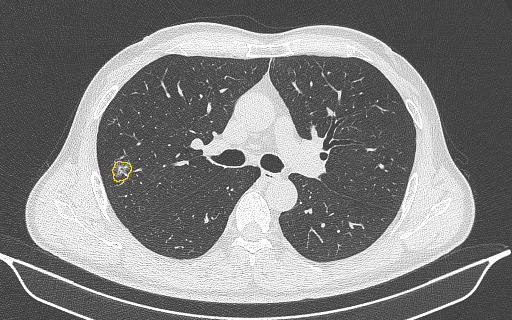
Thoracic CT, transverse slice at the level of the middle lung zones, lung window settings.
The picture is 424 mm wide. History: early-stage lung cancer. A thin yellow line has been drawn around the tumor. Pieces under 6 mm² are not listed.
Findings: Nodule in the mid right lung, surrounded by aerated lung, about 17 x 15 mm in this plane.
IMPRESSION: This is the known early-stage lung cancer.